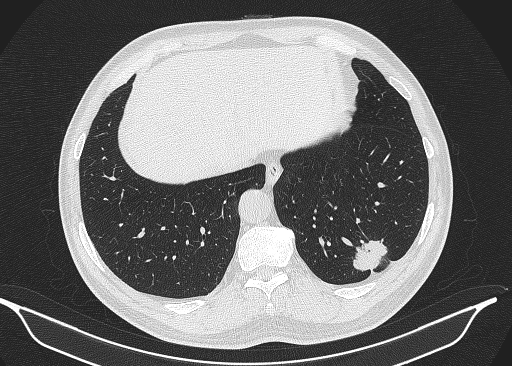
Thoracic CT, axial slice at the level of the lower lung zones, lung window (level -500, width 1400 HU).
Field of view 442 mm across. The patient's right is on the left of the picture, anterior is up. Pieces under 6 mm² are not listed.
FINDINGS: Mass in the lower left lung, surrounded by aerated lung, posteriorly, about 34 by 26 mm in this plane.
Summary: Primary lung cancer should be considered.